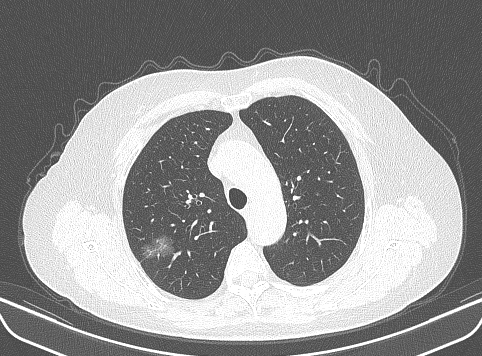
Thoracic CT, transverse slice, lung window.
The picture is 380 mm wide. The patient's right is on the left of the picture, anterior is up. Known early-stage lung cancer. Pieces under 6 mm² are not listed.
Description: There is a nodule in the upper right lung, surrounded by aerated lung, posteriorly, measuring about 2.6 x 1.7 cm on this slice.
Conclusion: This is the known early-stage lung cancer.